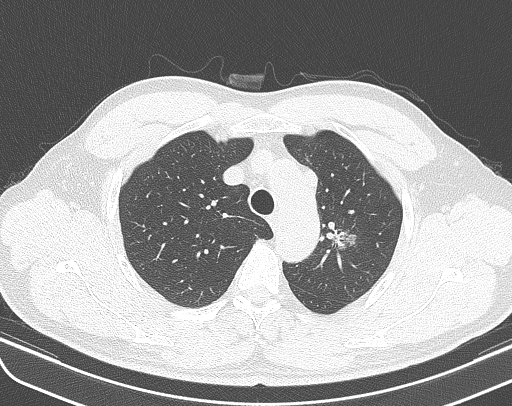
Thoracic CT, transverse slice, lung window.
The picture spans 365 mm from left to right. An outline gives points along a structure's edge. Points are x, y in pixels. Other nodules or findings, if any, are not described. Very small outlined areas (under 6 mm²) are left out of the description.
On this image: This slice shows a nodule in the upper left lung, surrounded by aerated lung, about 2.2 x 1.4 cm. Outline: 334,232 344,232 347,234 351,233 354,234 355,236 354,244 350,247 348,246 345,249 339,248 336,243 329,240 326,236 327,233 328,235 329,234 333,235.
Conclusion: Suspicious for primary lung cancer.